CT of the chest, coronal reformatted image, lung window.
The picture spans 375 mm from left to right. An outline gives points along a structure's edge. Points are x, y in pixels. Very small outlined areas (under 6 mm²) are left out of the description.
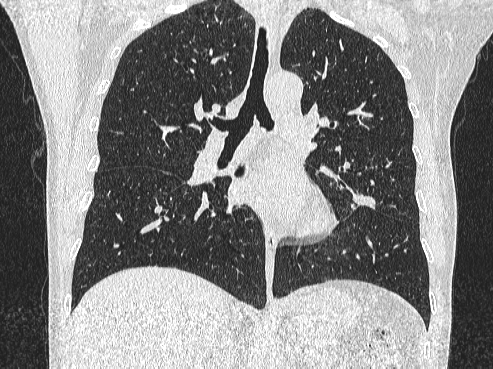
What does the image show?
There is a nodule within the left lung, with aerated lung around it, measuring about 2.1 x 1.8 cm on this plane. Primary lung cancer should be considered.
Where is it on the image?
Outline: (355, 192) (367, 193) (368, 196) (372, 196) (372, 198) (375, 200) (374, 210) (371, 210) (369, 204) (358, 204) (356, 210) (353, 210) (352, 203) (354, 200).